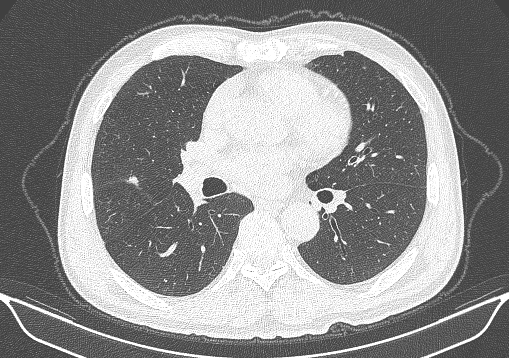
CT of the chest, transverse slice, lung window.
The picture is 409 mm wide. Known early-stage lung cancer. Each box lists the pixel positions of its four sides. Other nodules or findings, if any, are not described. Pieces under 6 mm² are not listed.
{"findings": "There is a solid nodule in the right lung, surrounded by aerated lung, measuring about 1.2 x 1.0 cm on this slice.", "position": "It lies within left=126, top=175, right=139, bottom=188.", "impression": "This is the known early-stage lung cancer."}